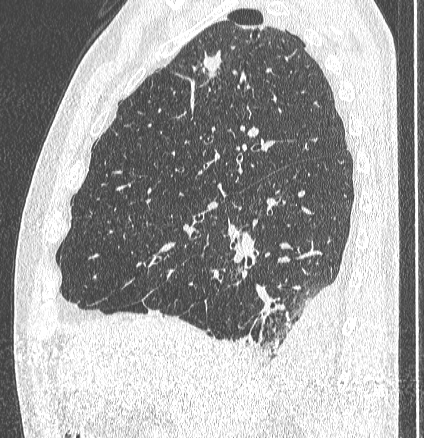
CT of the chest, sagittal reformatted image through the right lung, lung window settings.
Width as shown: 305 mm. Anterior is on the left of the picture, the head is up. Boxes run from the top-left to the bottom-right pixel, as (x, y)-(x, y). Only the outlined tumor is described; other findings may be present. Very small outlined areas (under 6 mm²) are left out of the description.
- Findings: This plane shows a nodule in the upper right lung, surrounded by aerated lung, toward the front, about 20 x 16 mm.
- Position: Its bounding box is (200, 51)-(222, 76).
- Impression: Concerning for primary lung cancer.